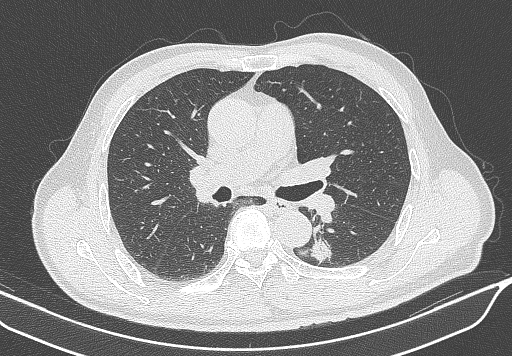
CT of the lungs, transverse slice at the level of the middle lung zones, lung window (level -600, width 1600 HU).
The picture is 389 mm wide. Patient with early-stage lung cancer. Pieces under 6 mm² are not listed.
Description: There is a solid nodule in the mid left lung, surrounded by aerated lung, posteriorly, measuring about 17 by 16 mm on this slice.
Impression: In keeping with the known early-stage lung cancer.